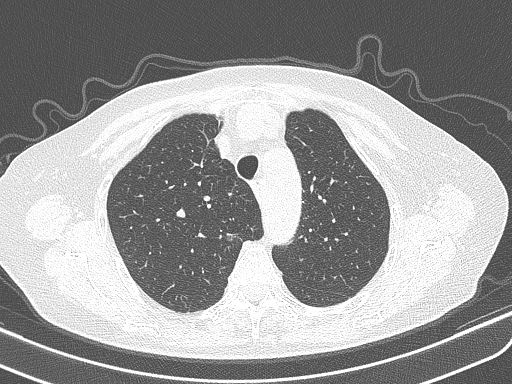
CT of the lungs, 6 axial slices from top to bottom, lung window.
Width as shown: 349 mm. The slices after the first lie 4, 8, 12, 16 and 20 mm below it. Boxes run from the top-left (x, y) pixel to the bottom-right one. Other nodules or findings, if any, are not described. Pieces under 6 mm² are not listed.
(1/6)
This slice shows a nodule within the upper right lung, about 11 by 7 mm. This slice lies near the upper end of the tumor. Location on the image: (226, 232) to (240, 241).
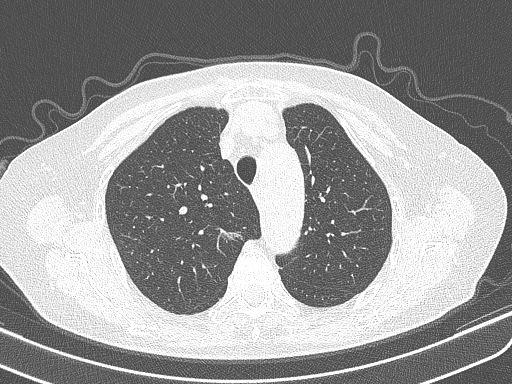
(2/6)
At this level it is about 15 x 8 mm. Its bounding box is (221, 230) to (241, 240).
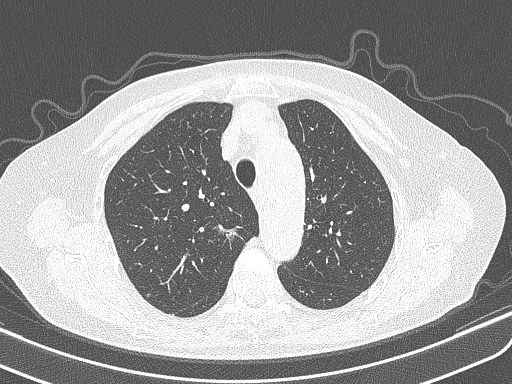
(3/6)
At this level it is about 18 x 9 mm. Position: (217, 225) to (241, 238).
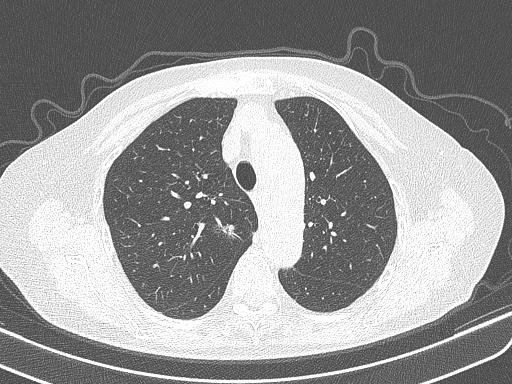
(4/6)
It measures about 19 x 10 mm on this slice. It lies within (212, 222) to (237, 236).
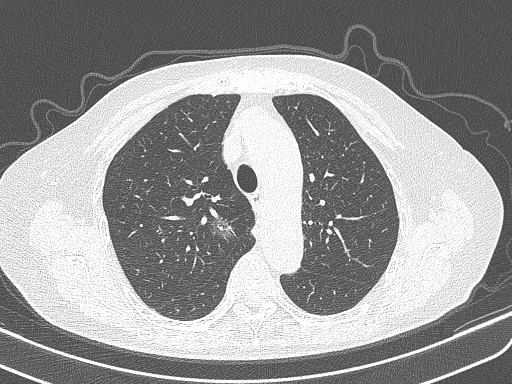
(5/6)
A nodule is seen within the upper right lung; it measures about 19 x 14 mm here. Position: (210, 218) to (233, 240).
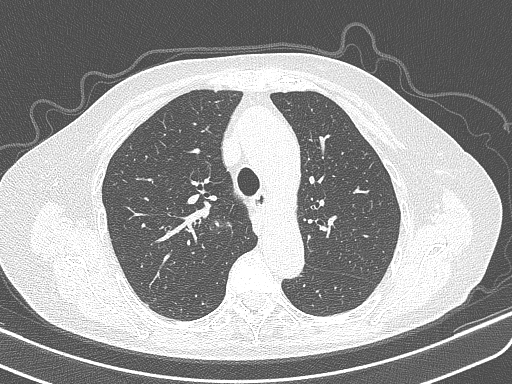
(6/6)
This slice shows a nodule within the right lung, about 15 x 14 mm. Position: (212, 220) to (231, 236).
IMPRESSION: Nodule measuring 19 x 14 mm on its widest slice and 26 mm from top to bottom, volume about 2.5 mL. Concerning for primary lung cancer.